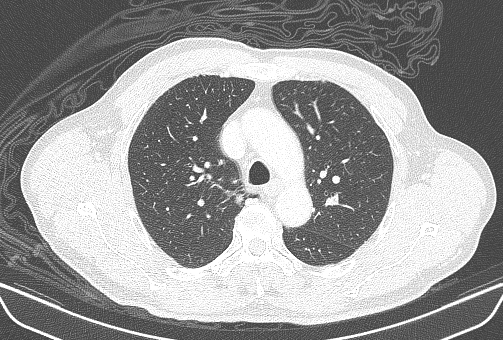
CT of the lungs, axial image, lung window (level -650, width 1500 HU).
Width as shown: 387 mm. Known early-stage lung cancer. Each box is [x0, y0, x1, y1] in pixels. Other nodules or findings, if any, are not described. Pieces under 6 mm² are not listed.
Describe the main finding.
A nodule is seen within the upper right lung; it measures about 11 x 9 mm here. In keeping with the known early-stage lung cancer.
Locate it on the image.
It lies within [234, 193, 244, 204].